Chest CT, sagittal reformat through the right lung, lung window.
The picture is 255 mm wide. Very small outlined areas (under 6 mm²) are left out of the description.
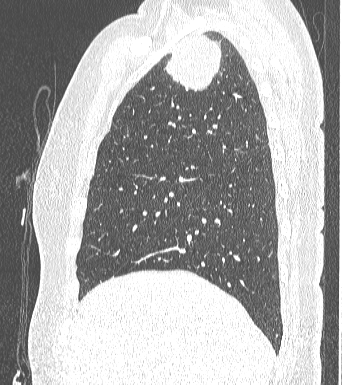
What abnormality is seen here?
There is a solid mass in the upper right lung, measuring about 47 x 42 mm on this plane. Concerning for primary lung cancer.